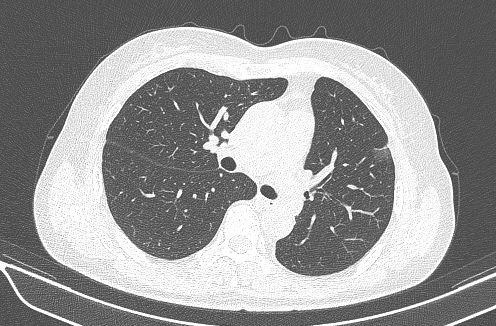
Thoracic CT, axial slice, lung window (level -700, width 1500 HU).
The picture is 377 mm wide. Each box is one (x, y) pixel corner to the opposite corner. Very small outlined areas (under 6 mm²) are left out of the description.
FINDINGS: There is a nodule in the mid left lung, measuring about 16 x 15 mm on this slice. Its bounding box is (373, 141) to (390, 160).
Summary: Suspicious for primary lung cancer.